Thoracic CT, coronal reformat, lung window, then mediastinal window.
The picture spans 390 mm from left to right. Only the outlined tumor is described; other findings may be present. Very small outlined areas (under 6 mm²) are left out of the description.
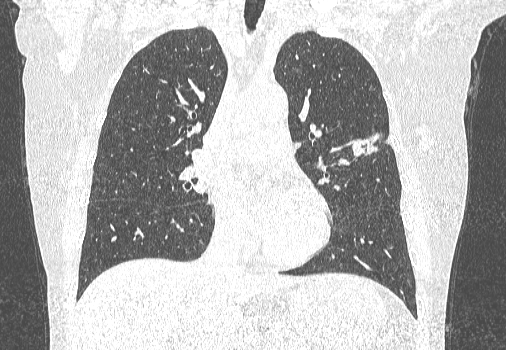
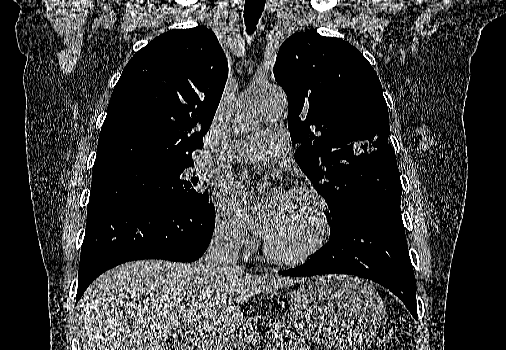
Findings: There is a solid lesion within the mid left lung, with aerated lung around it, measuring about 2.5 x 1.9 cm on this plane.
IMPRESSION: Suspicious for primary lung cancer.